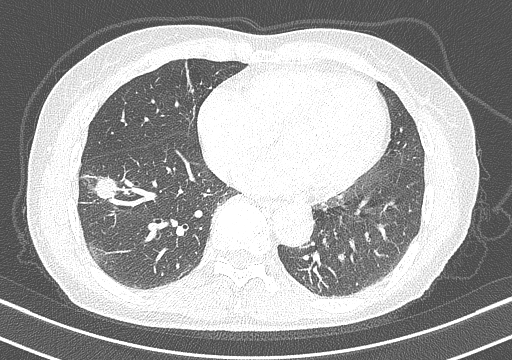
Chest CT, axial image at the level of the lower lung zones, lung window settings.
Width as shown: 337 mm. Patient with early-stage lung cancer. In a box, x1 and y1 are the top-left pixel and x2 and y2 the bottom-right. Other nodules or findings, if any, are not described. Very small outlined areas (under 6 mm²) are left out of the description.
A lesion is seen within the lower right lung, with aerated lung around it; it measures about 17 x 14 mm here. This slice lies near the upper end of the tumor. Position: x1=94 y1=179 x2=116 y2=201.